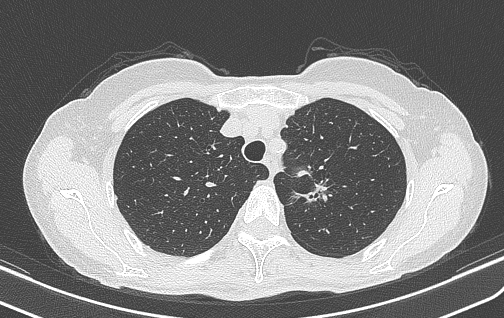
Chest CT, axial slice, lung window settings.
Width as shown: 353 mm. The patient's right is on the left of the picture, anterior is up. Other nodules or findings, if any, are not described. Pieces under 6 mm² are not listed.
Lesion within the upper left lung, about 2.1 x 1.5 cm in this plane. Concerning for primary lung cancer.